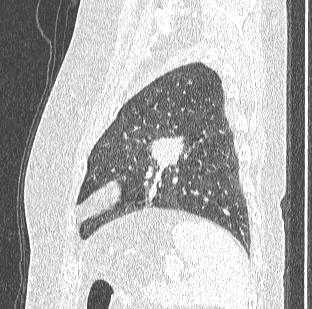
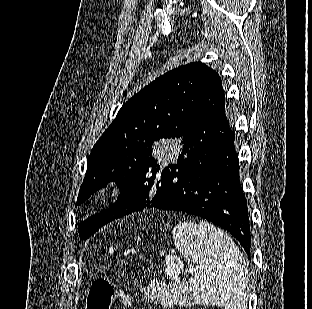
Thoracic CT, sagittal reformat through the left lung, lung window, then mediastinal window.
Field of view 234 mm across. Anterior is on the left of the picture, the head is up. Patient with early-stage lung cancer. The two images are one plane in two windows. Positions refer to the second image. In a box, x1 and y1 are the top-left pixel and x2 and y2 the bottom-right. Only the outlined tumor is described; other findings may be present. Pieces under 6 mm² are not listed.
- Findings: A solid lesion is seen in the left lung, surrounded by aerated lung; it measures about 27 by 25 mm here.
- Appearance: It has a median CT number of about 35 HU.
- Position: x1=150 y1=136 x2=181 y2=168.
- Impression: In keeping with the known early-stage lung cancer.